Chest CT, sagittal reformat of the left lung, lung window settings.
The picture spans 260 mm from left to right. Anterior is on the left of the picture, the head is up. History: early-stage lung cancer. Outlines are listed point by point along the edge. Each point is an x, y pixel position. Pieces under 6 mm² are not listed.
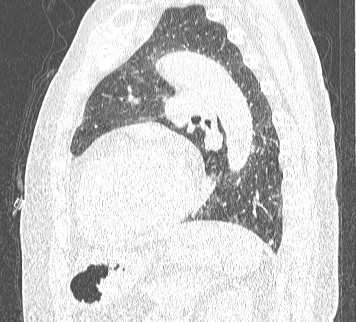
- Findings: Nodule within the left lung, toward the back, about 6 by 5 mm in this plane. Only the margin of the tumor lies in this plane.
- Position: Its outline runs through 252,144 255,146 255,150 250,150 250,146.